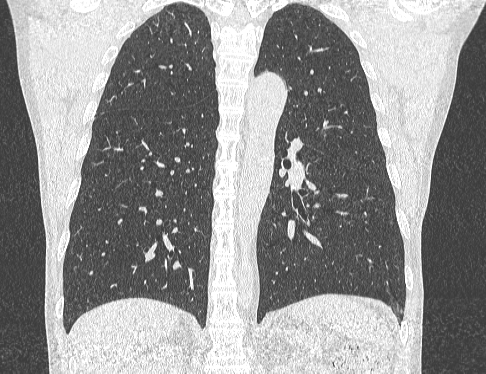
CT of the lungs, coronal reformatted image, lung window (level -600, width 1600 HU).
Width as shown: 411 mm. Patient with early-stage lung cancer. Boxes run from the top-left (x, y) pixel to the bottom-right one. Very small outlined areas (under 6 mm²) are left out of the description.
This plane shows a nodule within the mid left lung, with aerated lung around it, about 13 x 9 mm. Location on the image: (320, 124) to (328, 137). In keeping with the known early-stage lung cancer.